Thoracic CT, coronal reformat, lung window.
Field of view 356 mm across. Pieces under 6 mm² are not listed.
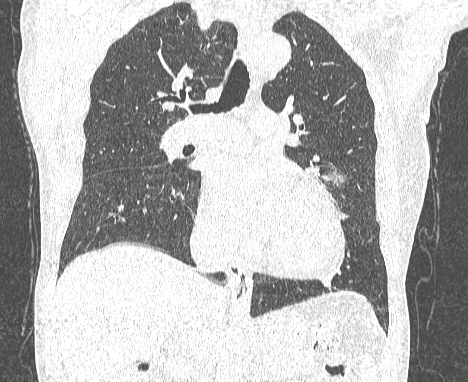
There is a nodule in the mid left lung, measuring about 24 by 16 mm on this plane. Suspicious for primary lung cancer.